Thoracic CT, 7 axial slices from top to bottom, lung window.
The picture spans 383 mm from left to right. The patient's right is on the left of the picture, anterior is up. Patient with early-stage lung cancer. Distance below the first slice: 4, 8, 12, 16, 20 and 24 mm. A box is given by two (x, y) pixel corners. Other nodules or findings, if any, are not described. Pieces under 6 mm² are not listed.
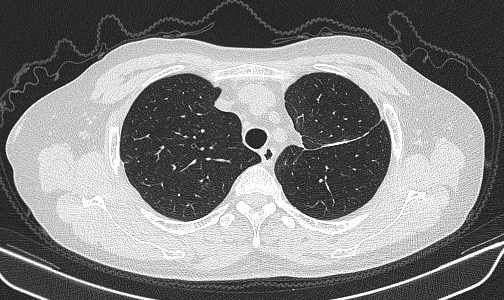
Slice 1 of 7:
This slice shows a nodule within the upper right lung, with aerated lung around it, about 11 by 6 mm. This slice lies near the upper end of the tumor. Location on the image: (125, 155)-(138, 163).
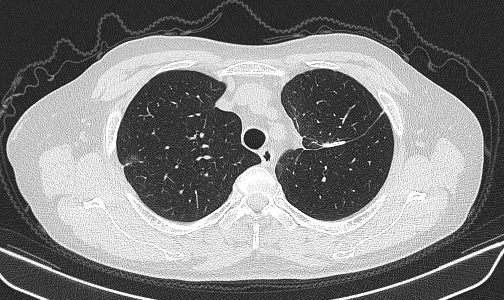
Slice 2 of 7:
The outlined tumor is cut in two separate parts on this slice. The tumor lies in the upper right lung. Part 1 measures about 23 x 19 mm. Part 2 measures about 6 by 6 mm. Part 1. Its bounding box is (122, 155)-(144, 182). Part 2. Position: (145, 163)-(151, 170).
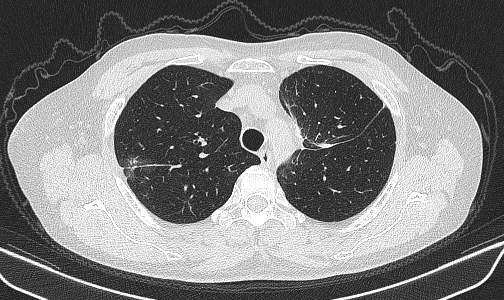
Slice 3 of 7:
Nodule in the upper right lung, about 2.7 x 2.2 cm in this plane.
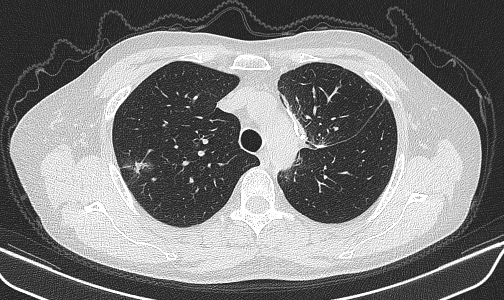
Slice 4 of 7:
Nodule within the upper right lung, with aerated lung around it, about 28 x 19 mm in this plane.
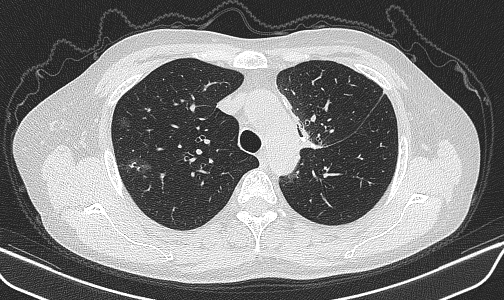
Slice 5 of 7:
At this level it is about 26 x 15 mm.
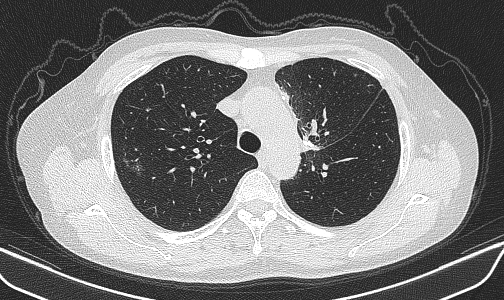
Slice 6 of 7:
The nodule measures about 21 x 12 mm here.
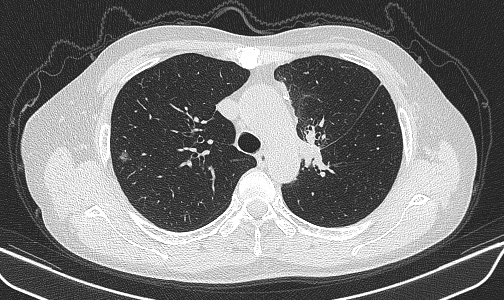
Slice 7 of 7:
The outlined tumor is cut in three separate parts on this slice. The tumor lies in the upper right lung, surrounded by aerated lung. Part 1 measures about 10 by 8 mm. Part 2 measures about 5 by 2 mm. Part 3 measures about 4 by 2 mm. This slice lies near the lower end of the tumor. Part 1. Position: (120, 152)-(130, 163). Part 2. Position: (132, 167)-(138, 169). Part 3. Position: (130, 163)-(134, 165).
Summary: The nodule measures 2.7 x 2.2 cm at its widest and spans 29 mm craniocaudally. In keeping with the known early-stage lung cancer.